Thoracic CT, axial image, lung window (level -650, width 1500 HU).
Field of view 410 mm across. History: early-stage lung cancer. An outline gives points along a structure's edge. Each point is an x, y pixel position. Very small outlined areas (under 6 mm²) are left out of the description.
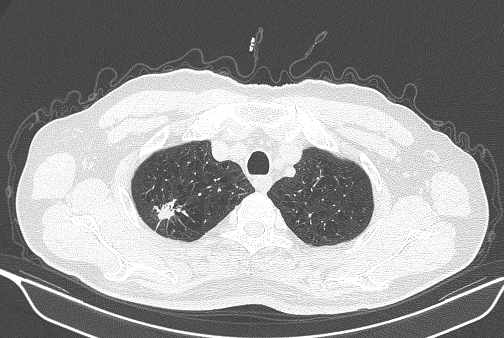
On this image: This slice shows a solid nodule within the upper right lung, with aerated lung around it, about 21 x 15 mm. Its edge follows 171,200 174,201 175,203 174,205 179,206 182,211 177,215 173,214 168,219 159,218 158,216 158,214 160,212 158,210 159,207.
Summary: In keeping with the known early-stage lung cancer.